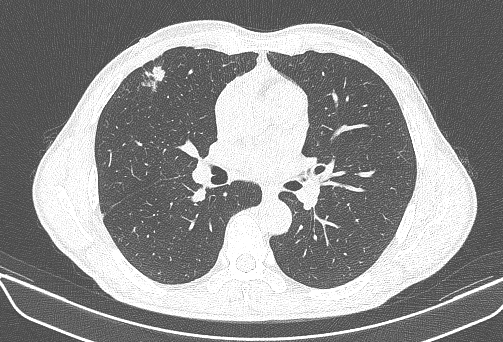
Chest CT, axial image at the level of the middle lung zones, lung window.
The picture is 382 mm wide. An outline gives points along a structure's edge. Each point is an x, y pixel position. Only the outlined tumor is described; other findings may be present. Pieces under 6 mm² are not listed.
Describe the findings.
Nodule within the mid right lung, with aerated lung around it, anteriorly, about 23 x 18 mm in this plane. Concerning for primary lung cancer.
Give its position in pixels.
Its outline runs through (156, 65) (161, 66) (166, 75) (166, 78) (158, 86) (159, 88) (158, 91) (155, 94) (152, 94) (151, 93) (152, 89) (142, 86) (143, 85) (142, 81) (146, 70) (148, 69) (152, 70) (154, 66).